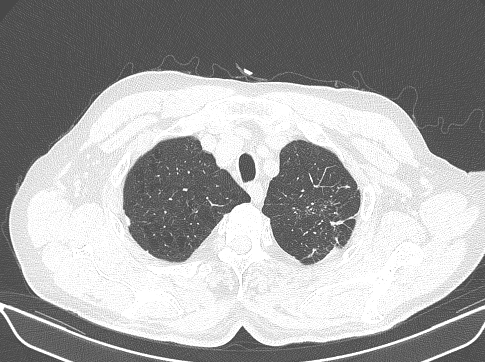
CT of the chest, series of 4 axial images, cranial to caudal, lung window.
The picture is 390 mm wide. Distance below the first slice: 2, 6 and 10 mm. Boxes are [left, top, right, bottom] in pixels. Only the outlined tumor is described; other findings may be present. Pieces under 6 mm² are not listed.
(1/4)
A nodule is seen in the upper right lung, surrounded by aerated lung; it measures about 7 by 4 mm here. The tumor is larger on the slices below. Position: [192, 203, 196, 211].
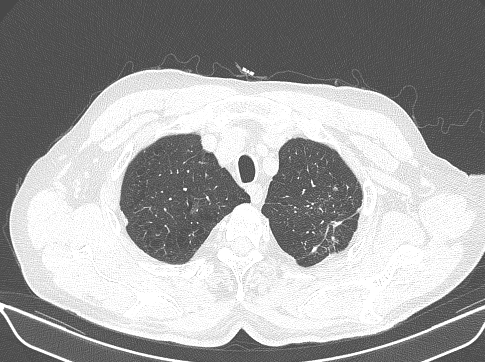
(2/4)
The pure ground-glass nodule measures about 13 x 12 mm here. Position: [187, 198, 199, 212].
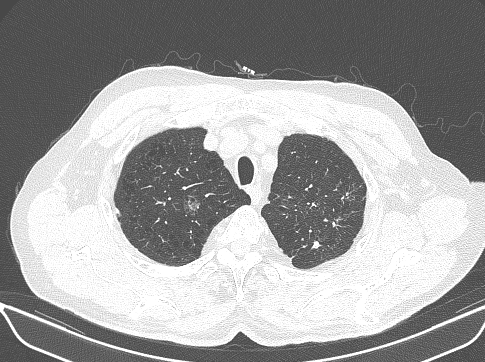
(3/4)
It measures about 16 by 15 mm on this slice.
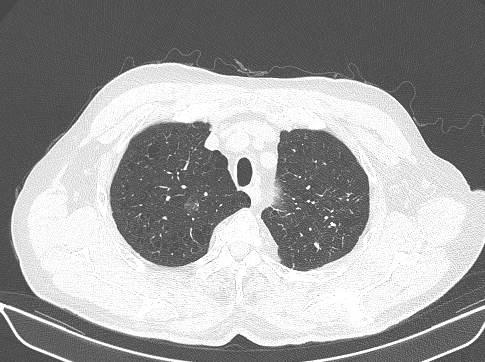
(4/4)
It measures about 1.4 x 1.0 cm on this slice. Location on the image: [185, 200, 200, 212].
IMPRESSION: Pure ground-glass nodule measuring 16 by 15 mm on its widest slice and 16 mm from top to bottom, volume about 1.4 mL. Concerning for primary lung cancer.